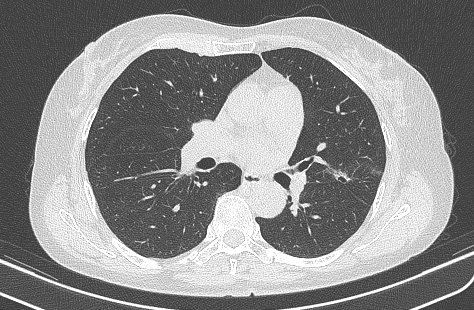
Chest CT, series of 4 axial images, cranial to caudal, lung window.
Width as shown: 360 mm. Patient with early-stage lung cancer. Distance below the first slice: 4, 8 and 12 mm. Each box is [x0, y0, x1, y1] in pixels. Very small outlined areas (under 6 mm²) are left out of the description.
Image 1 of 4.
There is a nodule in the mid left lung, surrounded by aerated lung, measuring about 2.2 x 1.1 cm on this slice.
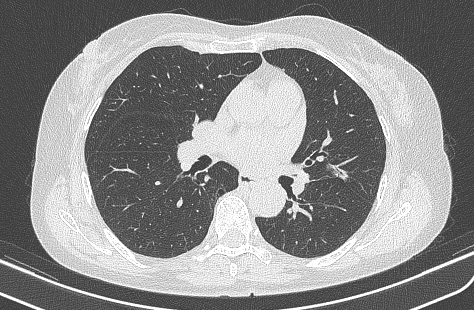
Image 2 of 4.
The nodule measures about 18 x 13 mm here.
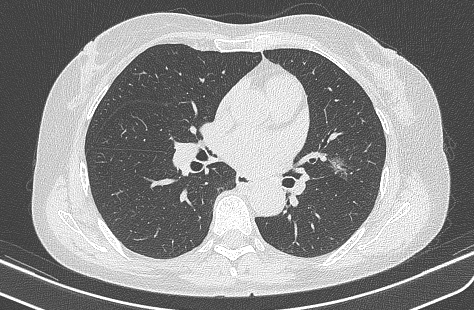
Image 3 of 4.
There is a nodule within the left lung, with aerated lung around it, measuring about 2.0 x 1.3 cm on this slice.
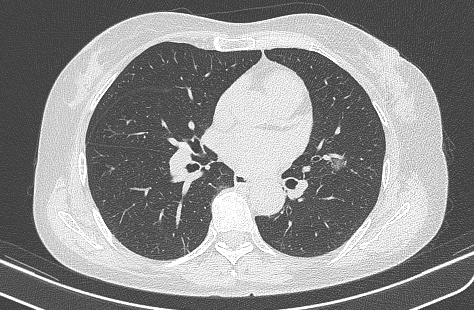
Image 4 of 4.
It measures about 12 x 11 mm on this slice. Position: [332, 158, 346, 172].
IMPRESSION: The nodule measures 2.0 x 1.3 cm at its widest and spans 21 mm craniocaudally. This is the known early-stage lung cancer.